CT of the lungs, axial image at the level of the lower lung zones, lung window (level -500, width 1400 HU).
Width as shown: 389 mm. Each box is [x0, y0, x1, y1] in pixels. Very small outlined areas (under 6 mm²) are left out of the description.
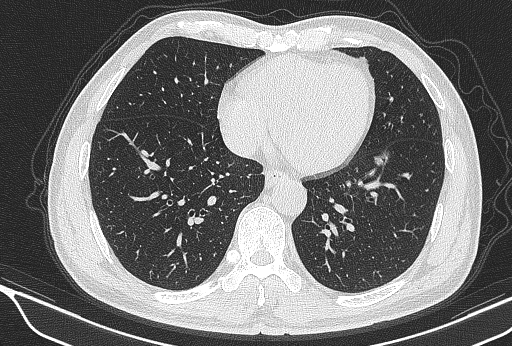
Description: A nodule is seen within the lower left lung, with aerated lung around it; it measures about 14 by 13 mm here. Location on the image: [374, 152, 389, 168].
Impression: Concerning for primary lung cancer.